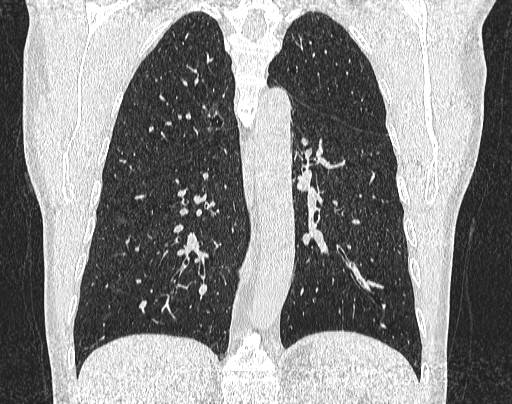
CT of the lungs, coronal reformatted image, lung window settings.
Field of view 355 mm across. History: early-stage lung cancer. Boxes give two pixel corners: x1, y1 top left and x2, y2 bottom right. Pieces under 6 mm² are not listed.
Findings: This plane shows a nodule within the right lung, about 26 x 18 mm. Position: x1=197 y1=100 x2=224 y2=133.
IMPRESSION: This is the known early-stage lung cancer.